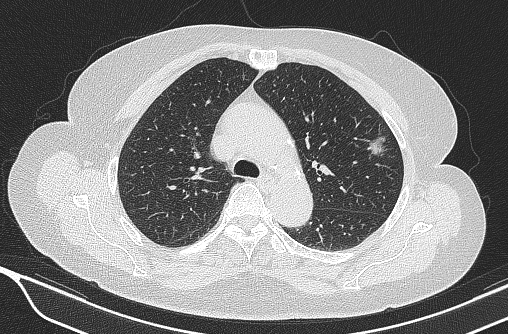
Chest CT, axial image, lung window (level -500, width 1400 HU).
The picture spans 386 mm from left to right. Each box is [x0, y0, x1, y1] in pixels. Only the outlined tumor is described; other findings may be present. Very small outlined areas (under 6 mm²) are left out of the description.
- Findings: There is a nodule within the left lung, with aerated lung around it, measuring about 17 x 16 mm on this slice.
- Position: It lies within [368, 136, 389, 156].
- Impression: Concerning for primary lung cancer.